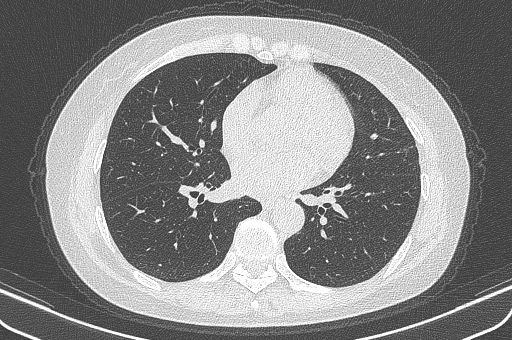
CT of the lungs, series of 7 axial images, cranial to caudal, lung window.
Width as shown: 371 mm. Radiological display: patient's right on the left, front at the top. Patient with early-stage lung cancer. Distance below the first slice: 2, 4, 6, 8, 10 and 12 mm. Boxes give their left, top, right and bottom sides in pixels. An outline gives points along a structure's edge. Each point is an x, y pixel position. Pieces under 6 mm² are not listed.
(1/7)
There is a nodule within the left lung, with aerated lung around it, measuring about 11 x 9 mm on this slice. This slice lies near the upper end of the tumor. Position: left=397, top=145, right=410, bottom=155.
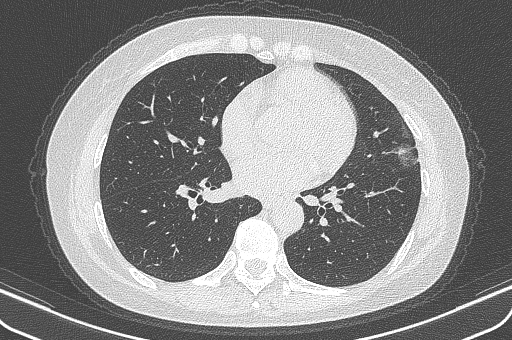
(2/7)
The nodule measures about 19 by 17 mm here. It lies within left=392, top=142, right=413, bottom=167.
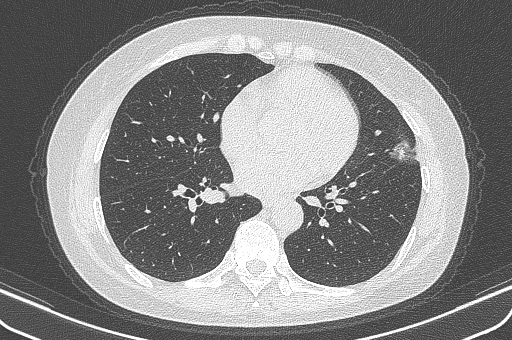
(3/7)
At this level it is about 2.1 x 1.9 cm. Position: left=390, top=140, right=415, bottom=167.
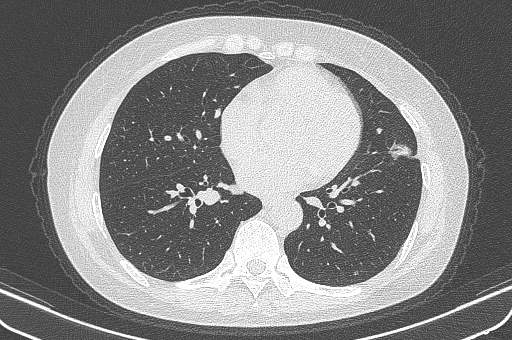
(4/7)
It measures about 1.9 x 1.5 cm on this slice. Its bounding box is left=389, top=142, right=413, bottom=160.
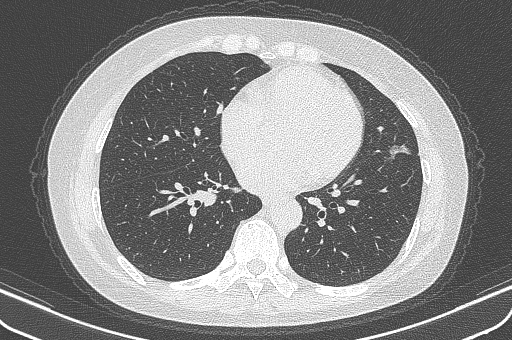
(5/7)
It measures about 1.5 x 1.3 cm on this slice. It lies within left=388, top=143, right=408, bottom=159.
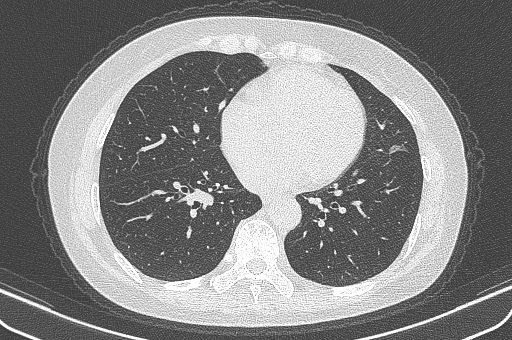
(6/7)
The nodule measures about 14 by 9 mm here. This slice lies near the lower end of the tumor. Outline: (402, 144) (404, 144) (404, 150) (394, 153) (397, 154) (397, 157) (394, 157) (393, 152) (388, 152) (387, 150) (388, 148) (394, 146) (400, 148).
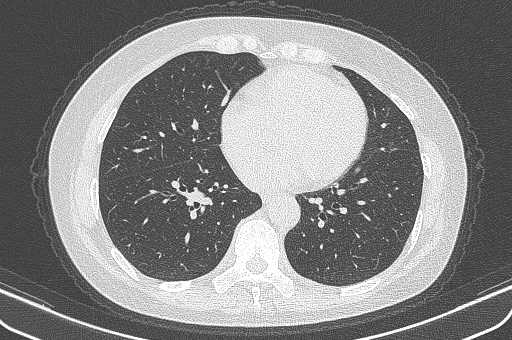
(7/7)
The nodule measures about 8 by 4 mm here. This slice lies near the lower end of the tumor. Its bounding box is left=387, top=146, right=396, bottom=152.
Impression: Nodule measuring 21 x 19 mm on its widest slice and 16 mm from top to bottom, volume about 1.7 mL. In keeping with the known early-stage lung cancer.